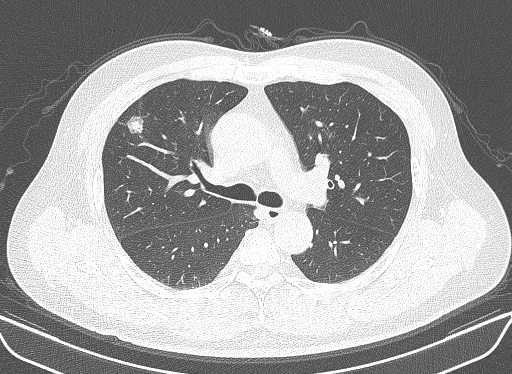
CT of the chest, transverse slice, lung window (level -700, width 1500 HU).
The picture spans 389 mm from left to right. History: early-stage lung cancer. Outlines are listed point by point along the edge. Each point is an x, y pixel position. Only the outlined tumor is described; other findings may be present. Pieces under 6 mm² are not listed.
Description: A nodule is seen in the mid right lung, surrounded by aerated lung, toward the front; it measures about 18 by 13 mm here. Its outline runs through 134,116 136,117 138,116 143,120 143,125 141,128 143,132 138,138 133,135 128,129 129,127 128,120.
Impression: This is the known early-stage lung cancer.